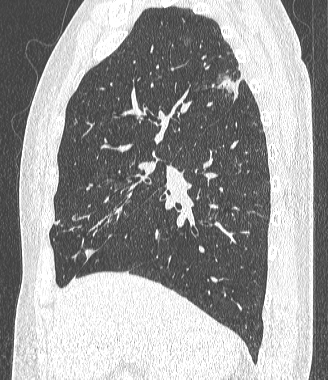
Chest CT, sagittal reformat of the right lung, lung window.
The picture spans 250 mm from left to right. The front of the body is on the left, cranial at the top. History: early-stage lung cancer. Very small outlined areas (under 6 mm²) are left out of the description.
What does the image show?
A solid lesion is seen within the upper right lung, with aerated lung around it, toward the back; it measures about 23 x 15 mm here. In keeping with the known early-stage lung cancer.